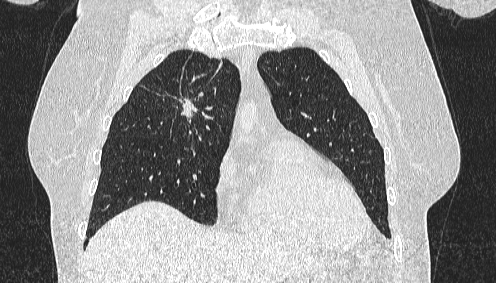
Thoracic CT, coronal reformat, lung window settings.
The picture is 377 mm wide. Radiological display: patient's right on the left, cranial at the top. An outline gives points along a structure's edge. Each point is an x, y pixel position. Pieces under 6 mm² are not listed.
Nodule within the mid right lung, about 1.6 x 1.3 cm in this plane. Outline: 186,99 189,99 195,105 197,105 196,115 193,115 191,119 186,119 186,117 183,115 181,108 182,103 184,103. Concerning for primary lung cancer.